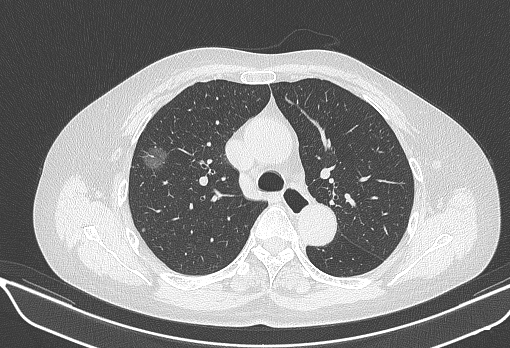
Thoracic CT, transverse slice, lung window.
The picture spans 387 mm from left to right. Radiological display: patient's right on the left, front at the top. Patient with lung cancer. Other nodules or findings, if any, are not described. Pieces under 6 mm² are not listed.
- Findings: A lesion is seen within the right lung, with aerated lung around it; it measures about 2.5 x 2.2 cm here.
- Impression: This is the known lung cancer.